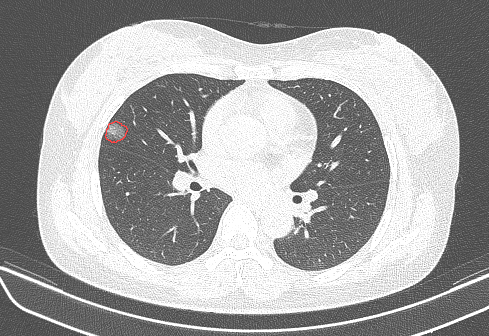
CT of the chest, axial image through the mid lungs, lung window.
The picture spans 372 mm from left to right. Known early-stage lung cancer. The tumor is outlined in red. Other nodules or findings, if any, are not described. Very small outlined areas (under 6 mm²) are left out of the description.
A nodule is seen in the mid right lung, anteriorly; it measures about 17 x 14 mm here. This is the known early-stage lung cancer.